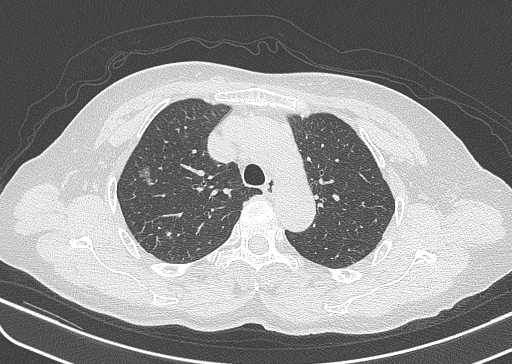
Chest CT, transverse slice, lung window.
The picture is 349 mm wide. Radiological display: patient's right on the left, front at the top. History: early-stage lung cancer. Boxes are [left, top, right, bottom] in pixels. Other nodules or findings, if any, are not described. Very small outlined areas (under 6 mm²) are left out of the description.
FINDINGS: There is a nodule in the upper right lung, surrounded by aerated lung, measuring about 14 by 9 mm on this slice. Location on the image: [139, 168, 154, 186].
Conclusion: In keeping with the known early-stage lung cancer.